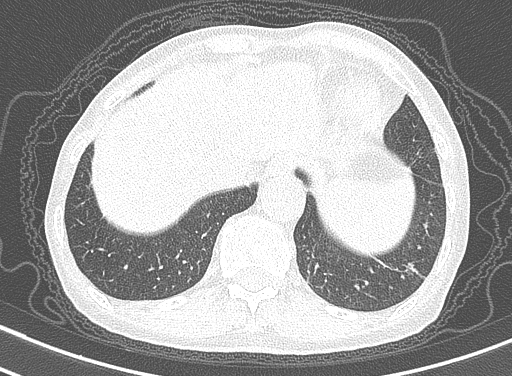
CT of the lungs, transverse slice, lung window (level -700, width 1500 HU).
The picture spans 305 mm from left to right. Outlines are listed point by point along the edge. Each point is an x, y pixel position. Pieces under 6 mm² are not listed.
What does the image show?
There is a nodule in the lower left lung, surrounded by aerated lung, toward the back, measuring about 9 by 7 mm on this slice. This slice lies near the lower end of the tumor.
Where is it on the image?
Its outline runs through 407,265 411,265 417,270 417,273 415,275 406,274 404,267.